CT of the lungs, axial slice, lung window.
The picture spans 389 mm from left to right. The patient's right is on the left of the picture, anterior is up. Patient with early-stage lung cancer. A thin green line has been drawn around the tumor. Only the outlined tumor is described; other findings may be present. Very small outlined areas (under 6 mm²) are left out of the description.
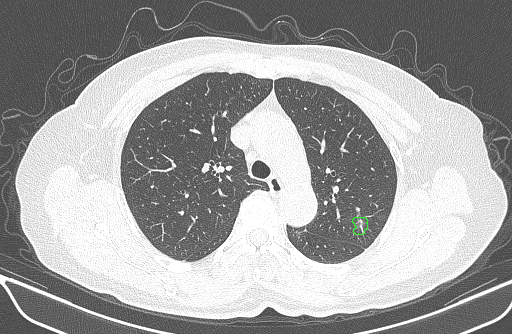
Findings: This slice shows a nodule in the left lung, surrounded by aerated lung, posteriorly, about 1.4 x 1.2 cm.
Summary: In keeping with the known early-stage lung cancer.